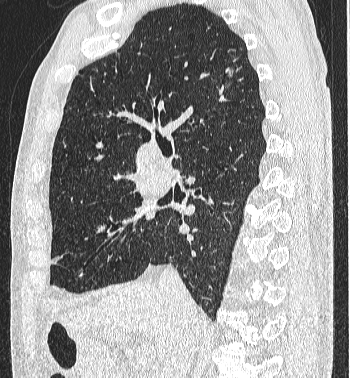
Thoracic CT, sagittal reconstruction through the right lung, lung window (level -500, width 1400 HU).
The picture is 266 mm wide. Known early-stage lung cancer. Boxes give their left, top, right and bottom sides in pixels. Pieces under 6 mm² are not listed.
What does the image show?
The outlined tumor is cut in two separate parts on this plane. The tumor lies in the upper right lung, surrounded by aerated lung, toward the back. Part 1 measures about 12 by 6 mm. Part 2 measures about 8 x 8 mm. In keeping with the known early-stage lung cancer.
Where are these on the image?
Part 1. Position: left=217, top=82, right=227, bottom=94. Part 2. Position: left=223, top=70, right=232, bottom=78.